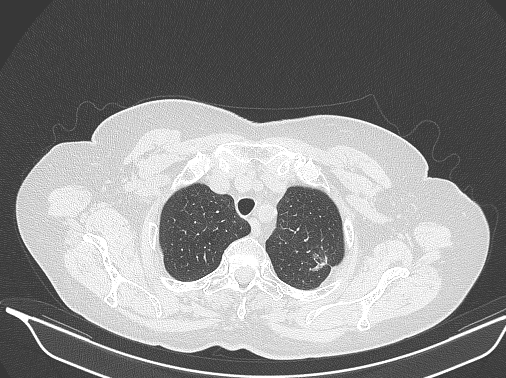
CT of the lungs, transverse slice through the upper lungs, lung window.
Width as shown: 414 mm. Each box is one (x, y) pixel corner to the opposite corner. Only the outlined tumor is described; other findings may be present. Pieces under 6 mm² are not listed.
A nodule is seen in the upper left lung, surrounded by aerated lung, posteriorly; it measures about 20 by 18 mm here. Its bounding box is (308, 251) to (328, 271). Concerning for primary lung cancer.